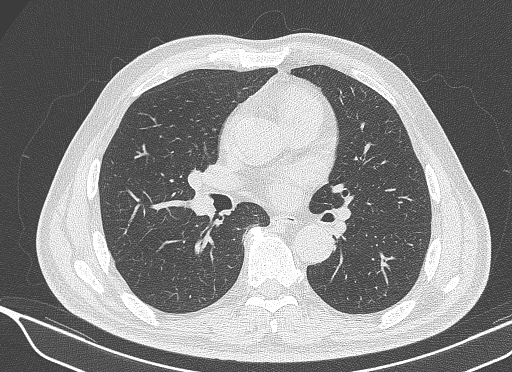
CT of the chest, axial slice, lung window (level -600, width 1600 HU).
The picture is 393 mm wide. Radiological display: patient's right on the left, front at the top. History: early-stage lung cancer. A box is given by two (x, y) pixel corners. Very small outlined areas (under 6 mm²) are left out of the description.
There is a nodule in the mid right lung, surrounded by aerated lung, measuring about 16 by 11 mm on this slice. Its bounding box is (141, 222)-(158, 235). This is the known early-stage lung cancer.